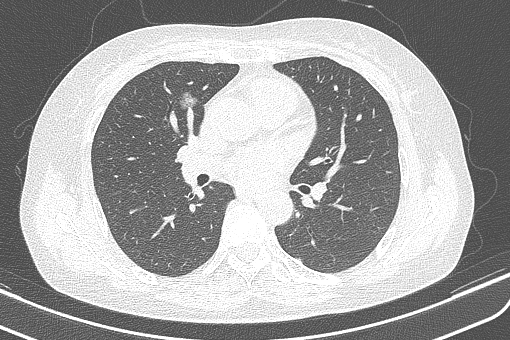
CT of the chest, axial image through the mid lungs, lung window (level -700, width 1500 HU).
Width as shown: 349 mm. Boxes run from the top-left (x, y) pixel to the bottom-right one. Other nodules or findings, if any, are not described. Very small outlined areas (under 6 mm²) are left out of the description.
On this image: There is a nodule in the mid right lung, surrounded by aerated lung, anteriorly, measuring about 1.4 x 1.2 cm on this slice. It lies within (178, 92) to (197, 109).
Summary: Primary lung cancer should be considered.